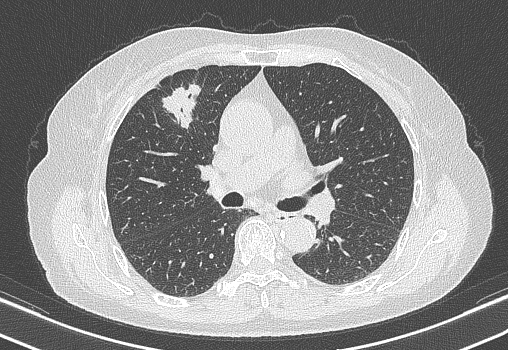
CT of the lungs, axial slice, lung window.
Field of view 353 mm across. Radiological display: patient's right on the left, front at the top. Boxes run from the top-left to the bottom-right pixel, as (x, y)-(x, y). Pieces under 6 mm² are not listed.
There is a solid mass in the mid right lung, surrounded by aerated lung, toward the front, measuring about 32 x 26 mm on this slice. Position: (161, 85)-(199, 128). Primary lung cancer should be considered.